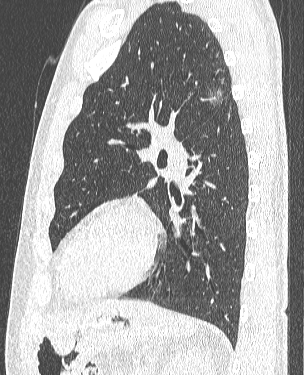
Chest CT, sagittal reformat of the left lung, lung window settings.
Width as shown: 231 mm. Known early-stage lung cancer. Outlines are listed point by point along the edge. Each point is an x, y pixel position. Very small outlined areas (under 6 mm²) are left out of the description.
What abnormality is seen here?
A pure ground-glass nodule is seen in the upper left lung, surrounded by aerated lung, toward the back; it measures about 16 by 14 mm here. This is the known early-stage lung cancer.
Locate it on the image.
Its edge follows (211, 88) (221, 88) (222, 90) (223, 95) (222, 103) (218, 104) (216, 107) (212, 106) (212, 104) (209, 102) (206, 96) (208, 91).